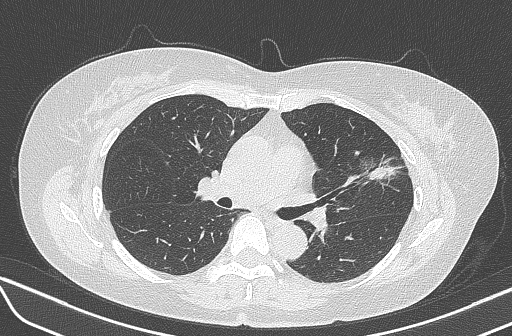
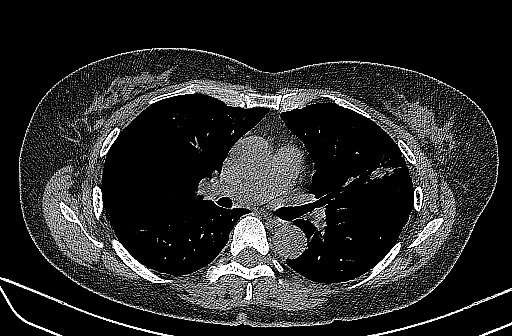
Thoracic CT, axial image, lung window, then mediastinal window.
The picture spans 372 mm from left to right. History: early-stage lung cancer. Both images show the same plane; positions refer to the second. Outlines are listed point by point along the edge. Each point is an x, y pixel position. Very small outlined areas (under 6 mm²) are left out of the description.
Description: Lesion in the mid left lung, surrounded by aerated lung, about 21 by 17 mm in this plane. Its outline runs through (381, 158) (384, 158) (384, 161) (388, 162) (389, 165) (392, 167) (393, 173) (391, 177) (382, 181) (378, 180) (373, 181) (371, 179) (367, 179) (366, 178) (367, 173) (380, 163) (378, 162) (378, 159).
Impression: In keeping with the known early-stage lung cancer.